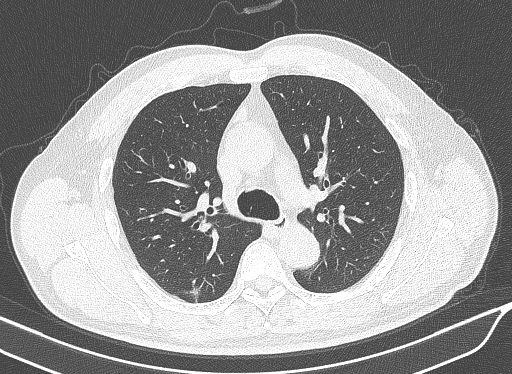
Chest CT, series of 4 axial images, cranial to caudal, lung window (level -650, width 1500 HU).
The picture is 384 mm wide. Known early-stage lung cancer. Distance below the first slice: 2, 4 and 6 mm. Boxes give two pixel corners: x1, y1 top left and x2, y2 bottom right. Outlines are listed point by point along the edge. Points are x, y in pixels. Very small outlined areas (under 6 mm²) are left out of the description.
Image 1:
There is a nodule in the right lung, surrounded by aerated lung, posteriorly, measuring about 12 by 10 mm on this slice. Position: x1=185 y1=284 x2=200 y2=297.
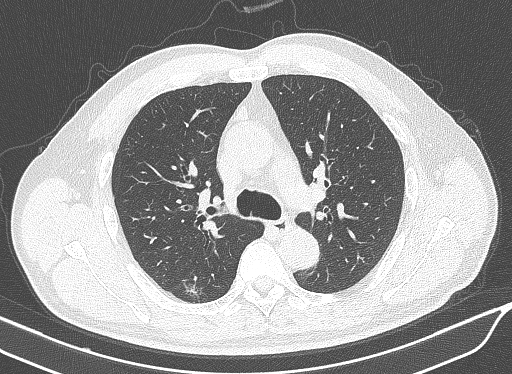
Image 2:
It measures about 14 by 12 mm on this slice. Location on the image: x1=184 y1=282 x2=201 y2=298.
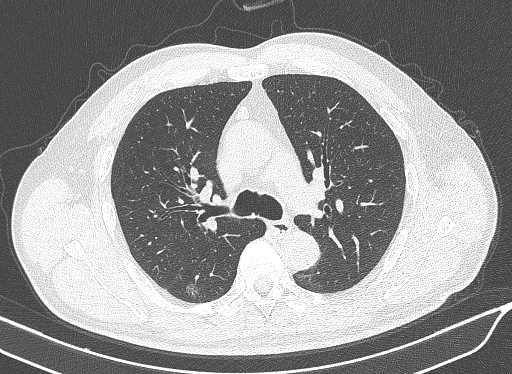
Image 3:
The nodule measures about 14 by 11 mm here. It lies within x1=185 y1=281 x2=200 y2=298.
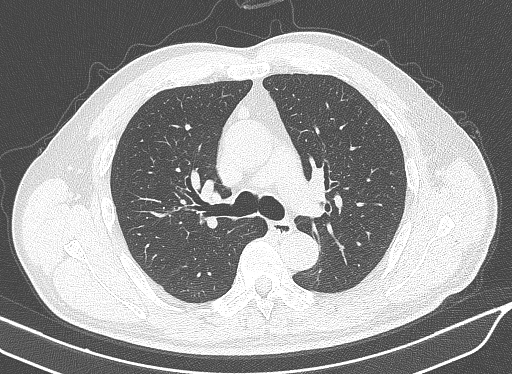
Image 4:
It measures about 13 x 9 mm on this slice. Outline: 190,284 192,284 193,286 194,285 196,286 198,293 194,294 199,295 199,297 194,297 193,295 192,296 191,293 188,293 187,291 185,292 184,290 185,288 187,291 188,289 192,288 190,287.
IMPRESSION: The nodule measures 14 x 12 mm at its widest and spans 13 mm craniocaudally. This is the known early-stage lung cancer.